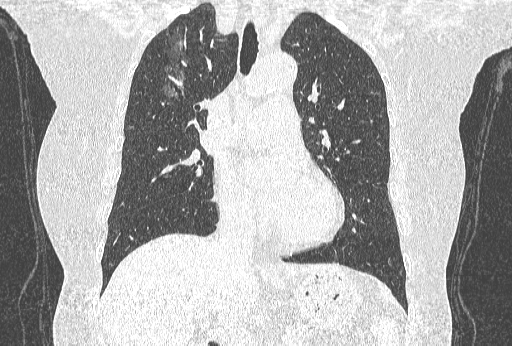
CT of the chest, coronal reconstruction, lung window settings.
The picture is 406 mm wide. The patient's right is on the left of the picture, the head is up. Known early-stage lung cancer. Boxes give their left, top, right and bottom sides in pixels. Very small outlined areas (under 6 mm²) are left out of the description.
There is a nodule in the upper right lung, surrounded by aerated lung, measuring about 44 x 20 mm on this plane. Location on the image: left=163, top=47, right=190, bottom=101. In keeping with the known early-stage lung cancer.